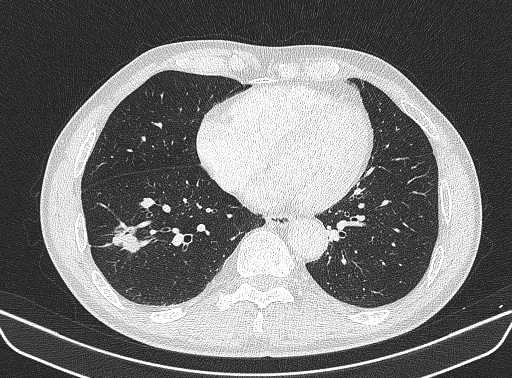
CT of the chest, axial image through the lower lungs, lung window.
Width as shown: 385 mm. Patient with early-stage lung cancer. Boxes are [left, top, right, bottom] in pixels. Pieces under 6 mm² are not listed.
FINDINGS: There is a solid nodule within the lower right lung, with aerated lung around it, toward the back, measuring about 25 x 21 mm on this slice. It lies within [113, 226, 139, 253].
IMPRESSION: In keeping with the known early-stage lung cancer.